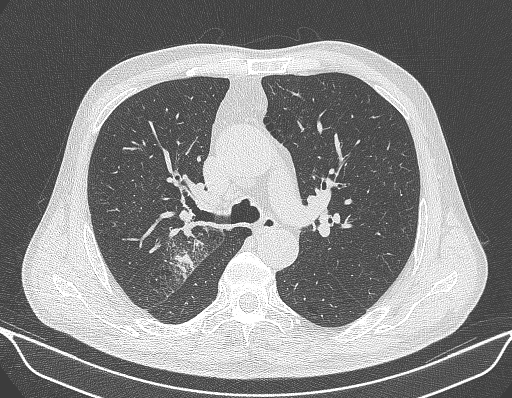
CT of the lungs, transverse slice, lung window settings.
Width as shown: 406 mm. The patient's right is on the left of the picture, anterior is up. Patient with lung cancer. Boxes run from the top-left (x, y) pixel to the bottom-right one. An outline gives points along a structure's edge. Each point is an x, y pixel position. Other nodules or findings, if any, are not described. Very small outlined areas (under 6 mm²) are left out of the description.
Description: Four separate areas of tumor are outlined on this slice. The tumor lies within the right lung, with aerated lung around it, posteriorly. Part 1 measures about 17 x 12 mm. Part 2 measures about 6 by 6 mm. Part 3 measures about 3 x 3 mm. Part 4 measures about 3 x 3 mm. The tumor is larger on the slices above. Part 1. Its edge follows 175,255 180,255 183,257 185,255 190,256 189,262 190,264 189,265 187,264 184,267 183,265 184,264 186,265 188,262 186,260 183,262 178,261 176,264 171,263 170,261 173,259 173,257. Part 2. Its edge follows 192,266 196,266 197,268 196,271 192,271 191,269. Part 3. Its bounding box is (177, 265) to (180, 268). Part 4. It lies within (194, 257) to (197, 260).